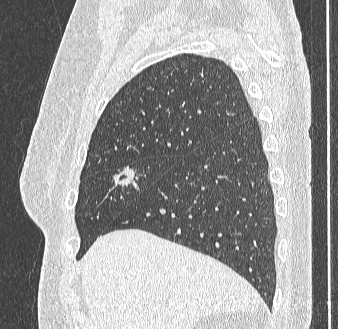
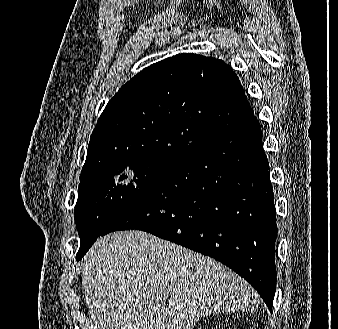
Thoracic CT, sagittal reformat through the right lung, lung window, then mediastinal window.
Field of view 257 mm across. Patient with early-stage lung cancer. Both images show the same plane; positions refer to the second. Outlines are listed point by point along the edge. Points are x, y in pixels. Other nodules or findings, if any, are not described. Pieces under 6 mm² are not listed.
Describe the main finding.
This plane shows a solid nodule within the right lung, with aerated lung around it, about 20 x 18 mm. This is the known early-stage lung cancer.
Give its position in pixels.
Outline: 126,167 132,167 132,169 135,171 136,174 135,185 130,185 129,182 127,185 123,187 115,186 113,183 114,175 117,173 118,170 124,170.